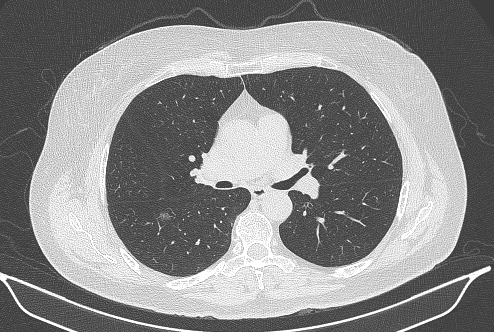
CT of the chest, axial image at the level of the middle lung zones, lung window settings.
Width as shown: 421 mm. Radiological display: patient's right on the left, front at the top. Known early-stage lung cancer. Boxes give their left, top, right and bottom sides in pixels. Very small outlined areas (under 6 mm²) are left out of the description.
Findings: There is a ground-glass nodule in the mid right lung, surrounded by aerated lung, posteriorly, measuring about 10 x 9 mm on this slice. Location on the image: left=160, top=212, right=170, bottom=221.
Impression: This is the known early-stage lung cancer.